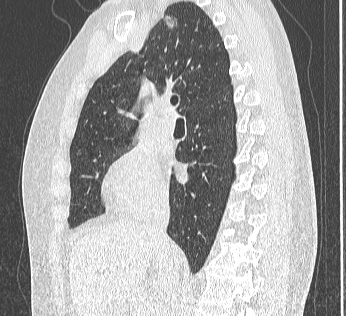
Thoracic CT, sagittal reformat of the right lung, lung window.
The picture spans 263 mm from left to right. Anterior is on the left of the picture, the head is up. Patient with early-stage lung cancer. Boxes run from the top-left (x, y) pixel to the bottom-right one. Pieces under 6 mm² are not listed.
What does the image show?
Nodule within the upper right lung, with aerated lung around it, about 11 by 8 mm in this plane. Only the margin of the tumor lies in this plane.
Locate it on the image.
Its bounding box is (164, 17) to (173, 28).